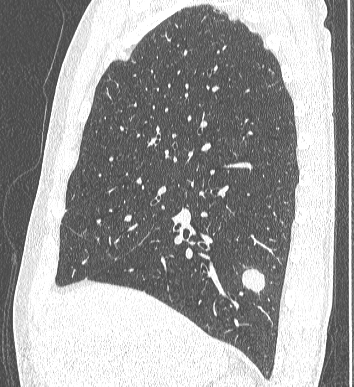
Thoracic CT, sagittal reformat of the right lung, lung window settings.
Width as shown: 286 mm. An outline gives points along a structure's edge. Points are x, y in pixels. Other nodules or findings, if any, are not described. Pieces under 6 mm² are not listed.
On this image: Solid lesion within the lower right lung, with aerated lung around it, posteriorly, about 23 by 20 mm in this plane. Its outline runs through 248,268 254,268 257,270 261,270 263,274 267,275 265,287 257,293 254,292 253,289 246,288 246,286 243,282 242,273 243,271 246,271.
Summary: Suspicious for primary lung cancer.